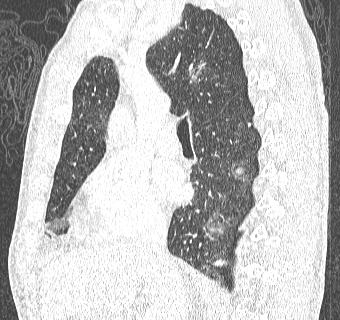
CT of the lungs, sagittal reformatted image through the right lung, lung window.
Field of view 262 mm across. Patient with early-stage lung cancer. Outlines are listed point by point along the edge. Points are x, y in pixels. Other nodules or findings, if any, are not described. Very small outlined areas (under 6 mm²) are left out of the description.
Findings: A nodule is seen within the upper right lung; it measures about 14 x 9 mm here. Outline: 200,64 202,65 202,68 200,70 200,77 198,80 196,80 191,73 191,69 192,68 195,69 196,66.
IMPRESSION: In keeping with the known early-stage lung cancer.